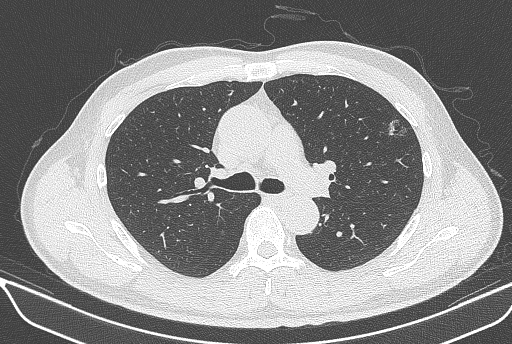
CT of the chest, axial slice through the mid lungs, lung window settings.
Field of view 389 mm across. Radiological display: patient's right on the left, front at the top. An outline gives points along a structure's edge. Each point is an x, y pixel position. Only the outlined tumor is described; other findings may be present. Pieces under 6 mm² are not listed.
{"findings": "A nodule is seen in the mid left lung, surrounded by aerated lung, anteriorly; it measures about 15 by 14 mm here.", "position": "393,120 399,121 399,125 402,128 405,128 405,133 395,137 388,135 389,133 388,125.", "impression": "Concerning for primary lung cancer."}